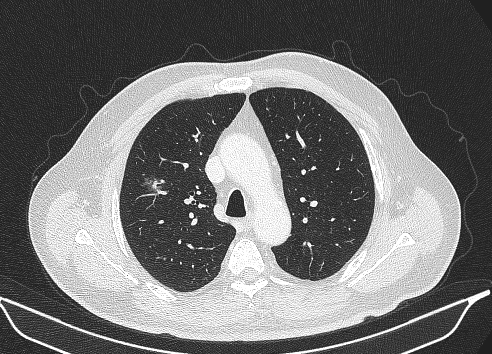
Chest CT, axial image, lung window.
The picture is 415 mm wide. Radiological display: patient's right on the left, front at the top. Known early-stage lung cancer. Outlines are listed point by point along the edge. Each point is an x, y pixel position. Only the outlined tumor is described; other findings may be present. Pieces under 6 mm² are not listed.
Findings: There is a nodule within the right lung, with aerated lung around it, measuring about 19 by 16 mm on this slice. Its outline runs through 154,177 158,180 161,180 161,185 163,187 162,192 159,192 157,195 154,196 152,195 151,190 148,189 144,185 146,183 144,181 146,178 150,182 152,180 152,178.
Impression: This is the known early-stage lung cancer.